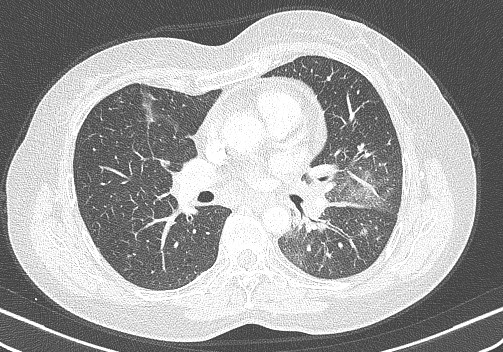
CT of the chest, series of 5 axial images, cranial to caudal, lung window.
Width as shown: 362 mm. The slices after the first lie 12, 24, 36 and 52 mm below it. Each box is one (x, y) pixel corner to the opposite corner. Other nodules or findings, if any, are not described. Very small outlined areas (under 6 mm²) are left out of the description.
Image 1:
There is a lesion within the mid left lung, toward the back, measuring about 1.6 x 1.4 cm on this slice. The tumor is larger on the slices below. Position: (290, 217) to (307, 236).
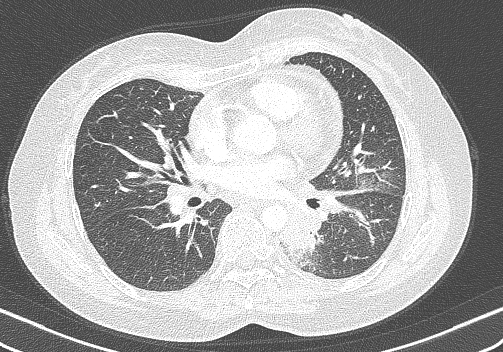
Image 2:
This slice shows a solid mass in the left lung, posteriorly, about 34 by 26 mm. Location on the image: (281, 208) to (317, 252).
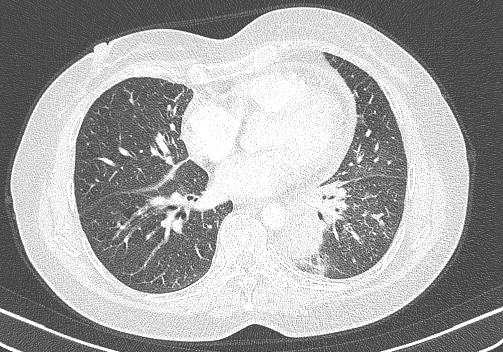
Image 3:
There is a solid mass in the lower left lung, posteriorly, measuring about 3.8 x 3.3 cm on this slice. Its bounding box is (277, 208) to (320, 258).
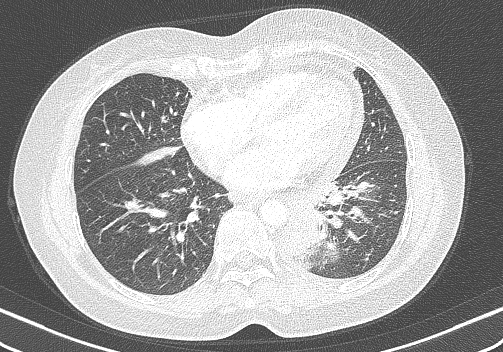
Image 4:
At this level it is about 42 by 36 mm. It lies within (270, 202) to (324, 256).
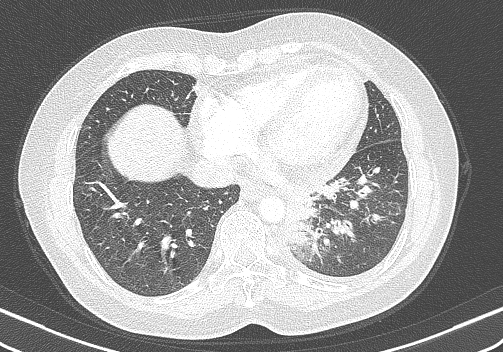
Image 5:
A solid mass is seen within the lower left lung; it measures about 36 x 25 mm here. It lies within (279, 194) to (312, 243).
Summary: Solid mass measuring 4.2 x 3.6 cm on its widest slice and 58 mm from top to bottom, volume about 41 mL. Suspicious for primary lung cancer.